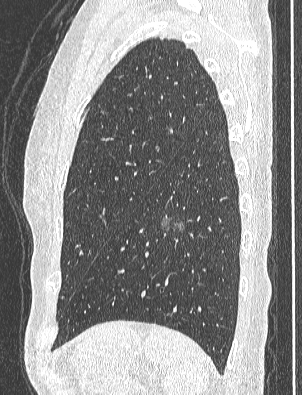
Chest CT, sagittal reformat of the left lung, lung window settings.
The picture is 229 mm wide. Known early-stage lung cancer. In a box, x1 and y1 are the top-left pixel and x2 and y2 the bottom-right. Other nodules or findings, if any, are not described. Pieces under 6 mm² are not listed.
On this image: Two separate areas of tumor are outlined on this plane. The tumor lies within the left lung, with aerated lung around it. Part 1 measures about 15 x 8 mm. Part 2 measures about 11 by 8 mm. Only the margin of the tumor lies in this plane. Part 1. Its bounding box is x1=172 y1=215 x2=185 y2=231. Part 2. Position: x1=162 y1=217 x2=170 y2=229.